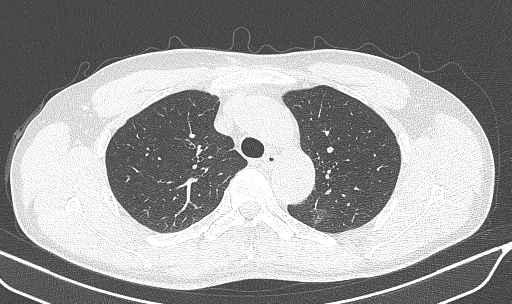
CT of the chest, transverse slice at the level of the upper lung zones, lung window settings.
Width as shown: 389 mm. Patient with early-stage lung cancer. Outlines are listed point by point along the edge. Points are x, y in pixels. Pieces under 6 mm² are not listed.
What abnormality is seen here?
Nodule in the upper left lung, surrounded by aerated lung, toward the back, about 14 by 9 mm in this plane. This is the known early-stage lung cancer.
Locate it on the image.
Its edge follows 321,208 324,208 326,212 322,215 322,219 320,222 314,222 313,220 314,218 312,215 313,213 317,213.